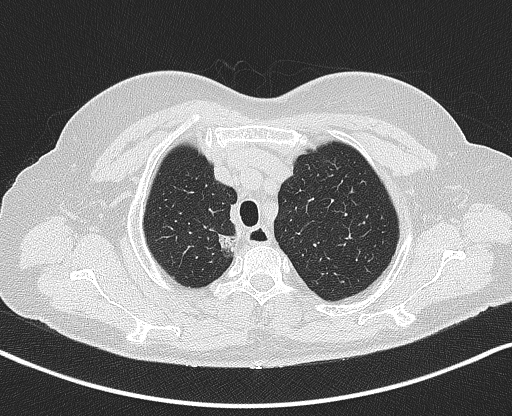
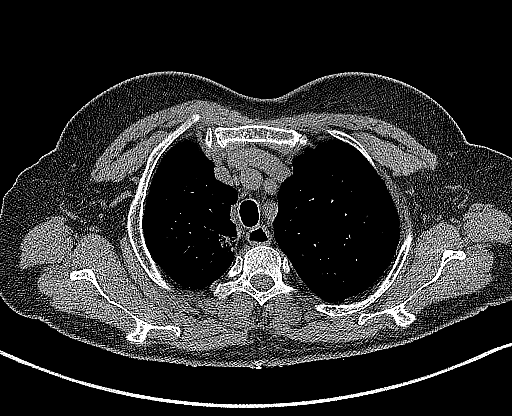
CT of the chest, transverse slice, lung window, then mediastinal window.
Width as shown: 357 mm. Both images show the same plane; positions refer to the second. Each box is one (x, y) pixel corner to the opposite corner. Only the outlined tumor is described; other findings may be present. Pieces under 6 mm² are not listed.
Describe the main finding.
A solid lesion is seen within the upper right lung; it measures about 19 by 18 mm here. Suspicious for primary lung cancer.
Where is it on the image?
Location on the image: (216, 232) to (240, 256).